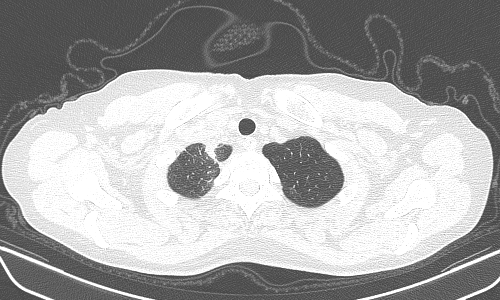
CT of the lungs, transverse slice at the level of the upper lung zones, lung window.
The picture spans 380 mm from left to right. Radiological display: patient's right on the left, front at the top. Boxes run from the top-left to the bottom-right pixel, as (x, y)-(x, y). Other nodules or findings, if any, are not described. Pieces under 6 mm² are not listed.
Description: There is a lesion within the upper right lung, measuring about 12 by 10 mm on this slice. The tumor is larger on the slices below. Position: (205, 144)-(216, 157).